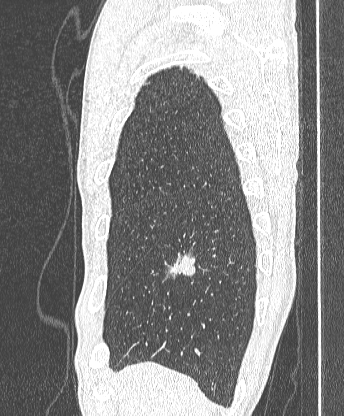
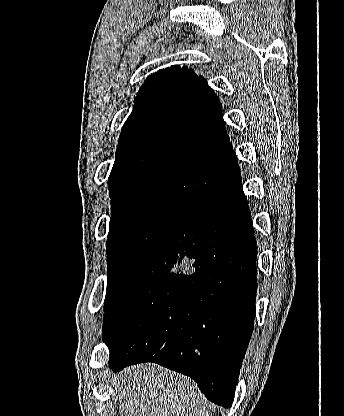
CT of the chest, sagittal reconstruction through the right lung, lung window, then mediastinal window.
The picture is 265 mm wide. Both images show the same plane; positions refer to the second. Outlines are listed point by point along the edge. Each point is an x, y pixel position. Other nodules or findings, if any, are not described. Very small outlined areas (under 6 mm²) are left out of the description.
On this image: This plane shows a lesion in the lower right lung, surrounded by aerated lung, about 23 by 20 mm. Its edge follows 185,251 190,251 190,254 194,257 194,263 197,264 197,268 188,277 183,273 182,274 172,273 172,264 174,261 178,259 178,253 183,253 184,255.
IMPRESSION: Concerning for primary lung cancer.